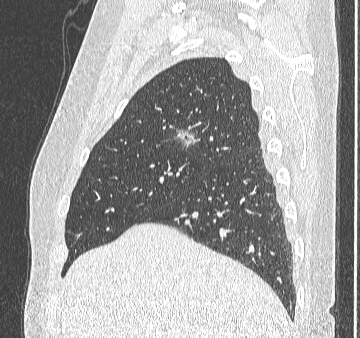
Thoracic CT, sagittal reformat of the right lung, lung window.
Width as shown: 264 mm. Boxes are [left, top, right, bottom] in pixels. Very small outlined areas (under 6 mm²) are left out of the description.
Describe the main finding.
Nodule in the mid right lung, surrounded by aerated lung, about 22 by 17 mm in this plane. Primary lung cancer should be considered.
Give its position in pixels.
It lies within [172, 127, 201, 149].